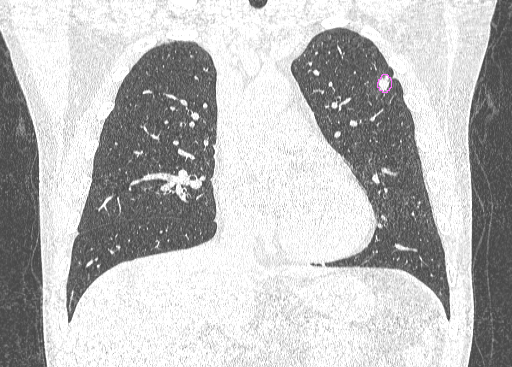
CT of the chest, coronal reformat, lung window (level -700, width 1500 HU).
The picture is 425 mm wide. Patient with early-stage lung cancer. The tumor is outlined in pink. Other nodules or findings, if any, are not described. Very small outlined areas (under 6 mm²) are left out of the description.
Description: A solid nodule is seen within the upper left lung, with aerated lung around it; it measures about 1.4 x 1.1 cm here.
Impression: In keeping with the known early-stage lung cancer.